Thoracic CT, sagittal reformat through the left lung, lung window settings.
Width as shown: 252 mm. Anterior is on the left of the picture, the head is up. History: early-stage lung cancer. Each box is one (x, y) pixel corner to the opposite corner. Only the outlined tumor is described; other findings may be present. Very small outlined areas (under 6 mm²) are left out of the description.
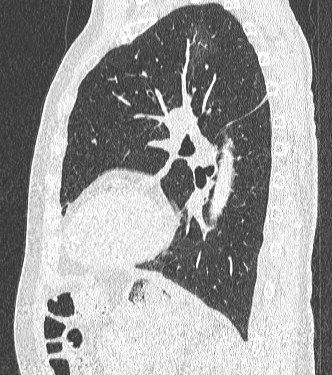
Description: A mass is seen in the upper left lung, surrounded by aerated lung; it measures about 4.2 x 3.0 cm here. It lies within (185, 17) to (223, 70).
IMPRESSION: In keeping with the known early-stage lung cancer.